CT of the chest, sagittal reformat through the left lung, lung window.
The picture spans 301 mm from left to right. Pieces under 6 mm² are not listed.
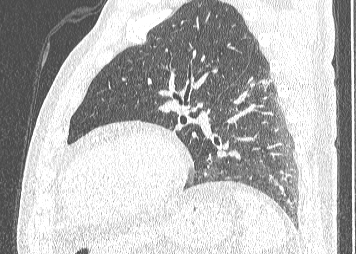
Description: There is a nodule in the left lung, surrounded by aerated lung, posteriorly, measuring about 19 x 11 mm on this plane. This plane passes near the tumor's edge.